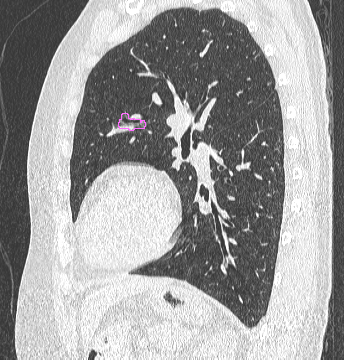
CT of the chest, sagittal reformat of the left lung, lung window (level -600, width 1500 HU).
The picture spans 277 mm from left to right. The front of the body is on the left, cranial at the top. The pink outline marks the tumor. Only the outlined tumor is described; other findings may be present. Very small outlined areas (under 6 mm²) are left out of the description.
Description: This plane shows a nodule within the mid left lung, toward the front, about 21 by 13 mm.
IMPRESSION: Primary lung cancer should be considered.